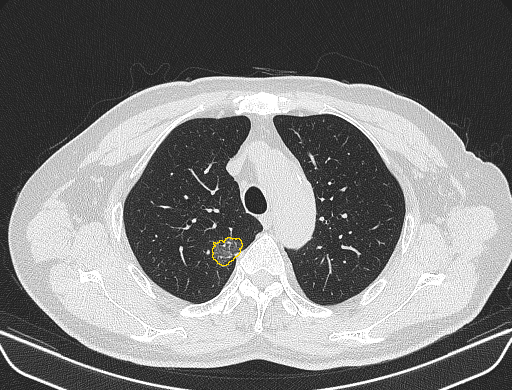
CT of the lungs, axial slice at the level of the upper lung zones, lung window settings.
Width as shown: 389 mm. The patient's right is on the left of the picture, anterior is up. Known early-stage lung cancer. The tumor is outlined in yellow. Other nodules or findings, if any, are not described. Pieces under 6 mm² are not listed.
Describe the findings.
A nodule is seen in the upper right lung, posteriorly; it measures about 24 by 19 mm here. This is the known early-stage lung cancer.